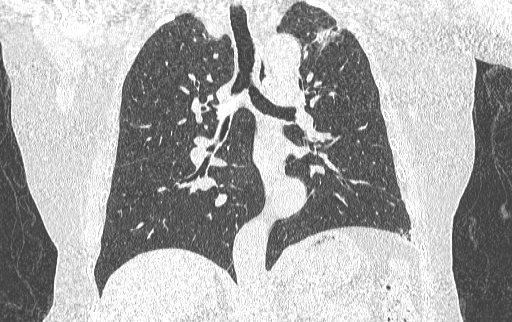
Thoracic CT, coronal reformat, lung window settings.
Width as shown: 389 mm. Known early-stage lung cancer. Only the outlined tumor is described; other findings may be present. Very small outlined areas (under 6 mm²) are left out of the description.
FINDINGS: There is a lesion in the upper left lung, surrounded by aerated lung, measuring about 26 by 22 mm on this plane.
Impression: This is the known early-stage lung cancer.